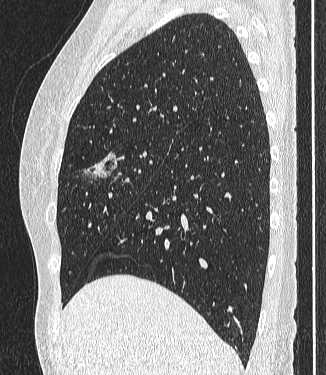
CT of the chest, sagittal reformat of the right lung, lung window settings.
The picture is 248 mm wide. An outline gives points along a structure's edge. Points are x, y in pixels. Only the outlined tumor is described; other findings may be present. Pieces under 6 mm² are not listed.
A mass is seen within the mid right lung, with aerated lung around it, toward the front; it measures about 34 x 20 mm here. Its edge follows (112, 151) (116, 153) (117, 155) (117, 164) (113, 170) (113, 177) (110, 178) (109, 181) (88, 181) (86, 178) (83, 178) (79, 175) (79, 171) (82, 170) (84, 166) (94, 165) (96, 161) (100, 161) (108, 153) (111, 153). Suspicious for primary lung cancer.